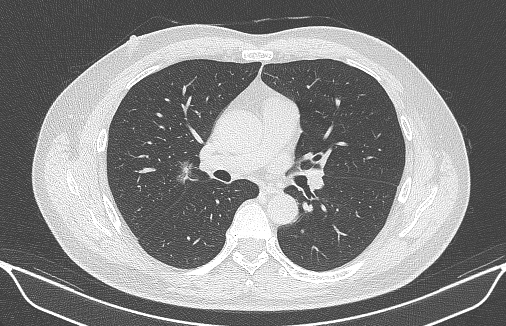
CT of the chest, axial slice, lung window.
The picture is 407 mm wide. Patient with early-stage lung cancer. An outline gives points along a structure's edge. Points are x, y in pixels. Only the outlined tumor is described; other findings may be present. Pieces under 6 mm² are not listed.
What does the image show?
Nodule in the mid right lung, surrounded by aerated lung, about 24 by 21 mm in this plane. In keeping with the known early-stage lung cancer.
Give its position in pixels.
Its outline runs through (183, 159) (187, 160) (188, 159) (192, 163) (194, 168) (191, 171) (192, 172) (190, 175) (196, 176) (198, 178) (196, 181) (191, 182) (188, 180) (185, 183) (176, 181) (177, 176) (182, 173) (179, 167) (175, 164) (175, 162).